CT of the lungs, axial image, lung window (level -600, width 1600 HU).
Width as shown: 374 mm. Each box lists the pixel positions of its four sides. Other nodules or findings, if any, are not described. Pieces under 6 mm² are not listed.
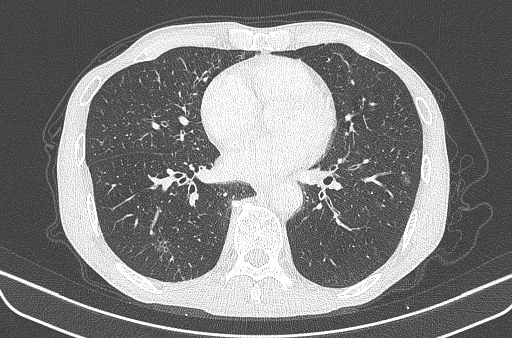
Findings: There is a lesion in the lower right lung, surrounded by aerated lung, posteriorly, measuring about 15 x 14 mm on this slice. This slice lies near the upper end of the tumor. Position: left=153, top=235, right=171, bottom=252.